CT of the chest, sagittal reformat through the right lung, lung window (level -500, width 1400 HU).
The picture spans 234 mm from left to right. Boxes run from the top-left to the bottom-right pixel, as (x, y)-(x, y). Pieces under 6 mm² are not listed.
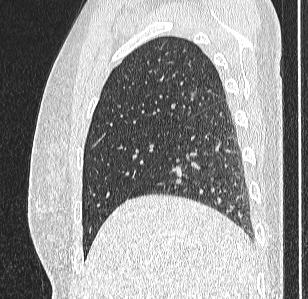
- Findings: Nodule in the mid right lung, surrounded by aerated lung, toward the back, about 10 x 6 mm in this plane. This plane passes near the tumor's edge.
- Position: Its bounding box is (189, 90)-(195, 102).